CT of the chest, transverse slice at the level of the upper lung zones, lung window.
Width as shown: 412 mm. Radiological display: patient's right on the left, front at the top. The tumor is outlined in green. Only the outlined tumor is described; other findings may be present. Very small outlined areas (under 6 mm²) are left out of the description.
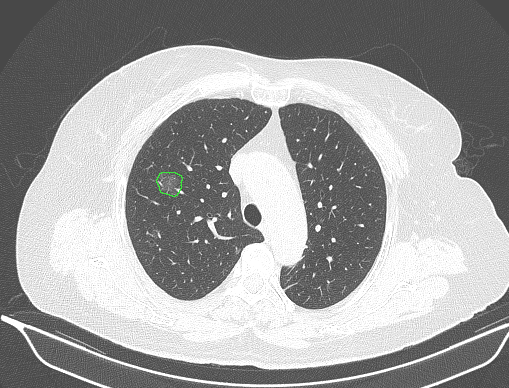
- Findings: A ground-glass nodule is seen in the upper right lung, surrounded by aerated lung; it measures about 2.2 x 2.0 cm here.
- Impression: Suspicious for primary lung cancer.